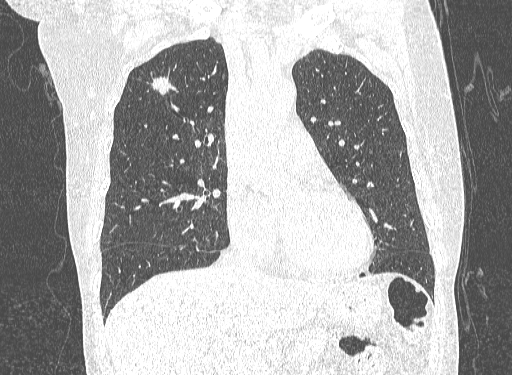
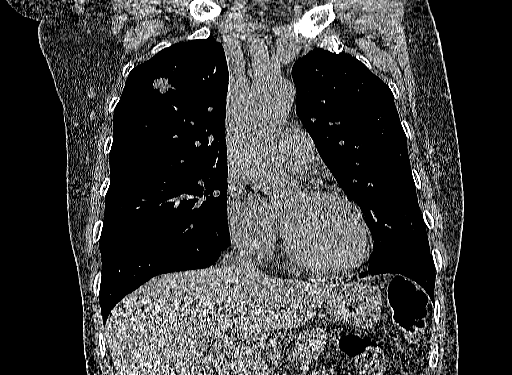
Thoracic CT, coronal reformat, lung window, then mediastinal window.
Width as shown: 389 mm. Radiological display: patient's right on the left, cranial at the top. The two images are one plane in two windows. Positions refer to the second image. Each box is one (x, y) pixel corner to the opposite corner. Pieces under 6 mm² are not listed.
FINDINGS: A solid nodule is seen within the upper right lung, with aerated lung around it; it measures about 1.8 x 1.4 cm here. It lies within (153, 76) to (170, 95).
Impression: Suspicious for primary lung cancer.